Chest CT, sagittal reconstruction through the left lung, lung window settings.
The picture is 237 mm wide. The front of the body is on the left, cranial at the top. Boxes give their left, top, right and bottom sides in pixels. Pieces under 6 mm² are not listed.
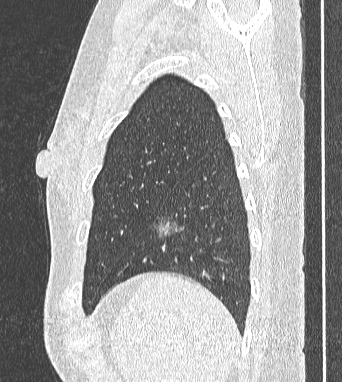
Findings: Nodule in the lower left lung, surrounded by aerated lung, about 2.0 x 1.7 cm in this plane. It lies within left=155, top=216, right=183, bottom=238.
Conclusion: Concerning for primary lung cancer.